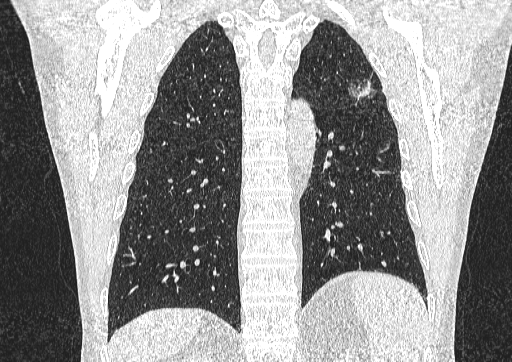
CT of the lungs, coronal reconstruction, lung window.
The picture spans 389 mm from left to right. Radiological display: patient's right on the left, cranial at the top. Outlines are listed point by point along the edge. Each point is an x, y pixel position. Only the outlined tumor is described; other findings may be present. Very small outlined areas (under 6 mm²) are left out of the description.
- Findings: This plane shows a nodule within the upper left lung, with aerated lung around it, about 23 x 23 mm.
- Position: Its edge follows (362, 76) (365, 76) (366, 79) (370, 79) (373, 89) (375, 90) (376, 94) (370, 102) (363, 102) (356, 104) (355, 99) (353, 98) (352, 102) (352, 97) (351, 96) (350, 98) (349, 84) (351, 84) (355, 79) (361, 79).
- Impression: Suspicious for primary lung cancer.